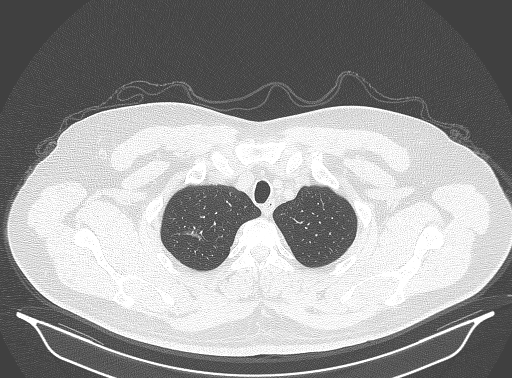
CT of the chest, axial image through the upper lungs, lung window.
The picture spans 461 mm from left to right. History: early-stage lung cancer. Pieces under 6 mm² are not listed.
Description: Ground-glass nodule within the upper right lung, with aerated lung around it, about 20 x 15 mm in this plane.
Impression: In keeping with the known early-stage lung cancer.